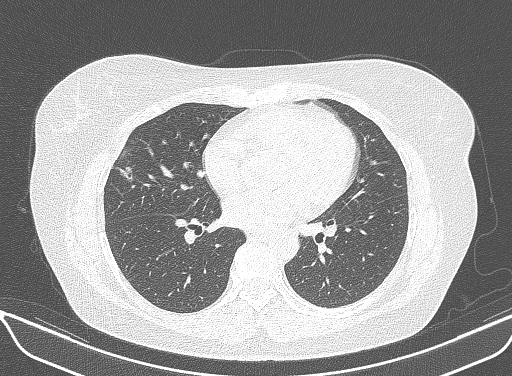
CT of the lungs, transverse slice, lung window (level -700, width 1500 HU).
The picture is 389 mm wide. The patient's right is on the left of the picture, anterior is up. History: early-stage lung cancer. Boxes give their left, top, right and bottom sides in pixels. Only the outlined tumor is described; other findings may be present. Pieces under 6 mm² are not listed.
On this image: There is a nodule within the mid right lung, with aerated lung around it, measuring about 11 x 5 mm on this slice. The tumor is larger on the slices below. Location on the image: left=120, top=166, right=132, bottom=174.